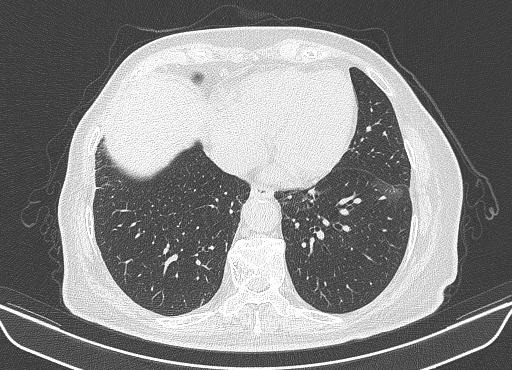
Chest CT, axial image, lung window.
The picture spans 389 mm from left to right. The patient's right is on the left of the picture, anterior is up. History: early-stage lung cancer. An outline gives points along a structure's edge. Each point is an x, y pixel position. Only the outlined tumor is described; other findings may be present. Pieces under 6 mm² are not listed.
Description: There is a nodule within the lower left lung, with aerated lung around it, measuring about 2.1 x 1.7 cm on this slice. Its edge follows 382,179 391,185 395,183 401,188 397,199 391,203 387,199 386,200 381,199 377,191 375,184 377,182 379,183.
IMPRESSION: In keeping with the known early-stage lung cancer.